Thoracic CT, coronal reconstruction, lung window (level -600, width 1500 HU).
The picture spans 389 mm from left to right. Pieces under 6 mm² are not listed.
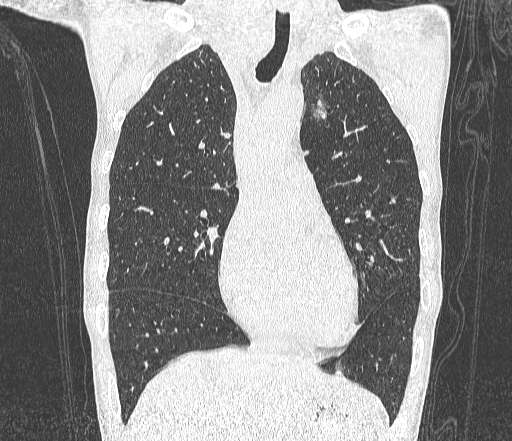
There is a nodule within the upper left lung, with aerated lung around it, measuring about 2.2 x 1.2 cm on this plane. Primary lung cancer should be considered.